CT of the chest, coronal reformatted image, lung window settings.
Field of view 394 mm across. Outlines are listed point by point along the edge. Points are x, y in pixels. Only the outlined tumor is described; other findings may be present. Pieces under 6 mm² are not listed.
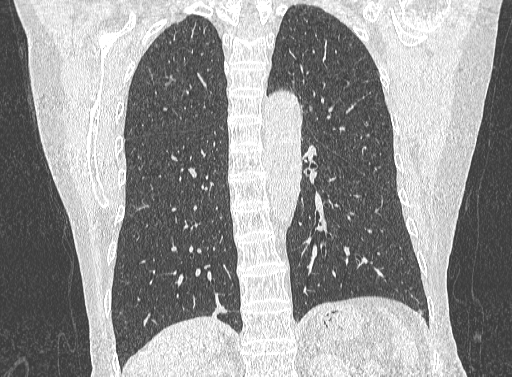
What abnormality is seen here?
This plane shows a nodule in the lower right lung, about 1.2 x 1.1 cm. Suspicious for primary lung cancer.
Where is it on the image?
Its outline runs through 219,303 225,305 227,313 218,313 215,316 214,311.